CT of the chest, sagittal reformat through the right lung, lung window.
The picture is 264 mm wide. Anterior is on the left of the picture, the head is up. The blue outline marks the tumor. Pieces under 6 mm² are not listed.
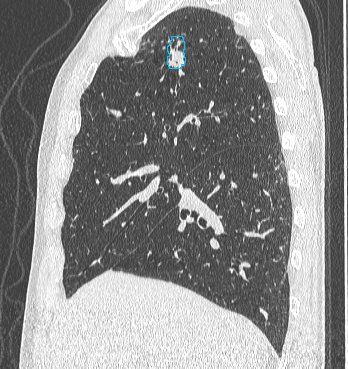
- Findings: This plane shows a solid nodule within the upper right lung, with aerated lung around it, about 2.5 x 1.6 cm.
- Impression: Primary lung cancer should be considered.